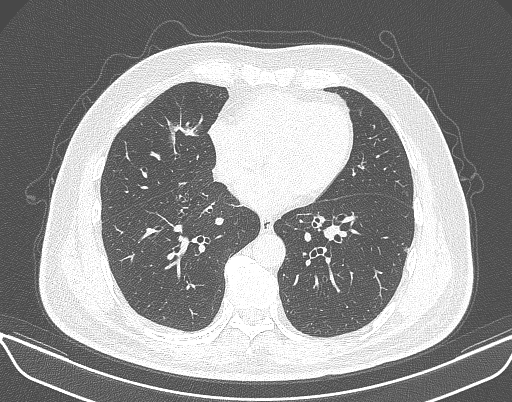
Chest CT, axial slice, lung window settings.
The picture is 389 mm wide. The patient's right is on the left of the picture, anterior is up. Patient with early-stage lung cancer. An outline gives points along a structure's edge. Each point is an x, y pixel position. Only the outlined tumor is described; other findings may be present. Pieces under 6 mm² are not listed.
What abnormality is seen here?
There is a nodule within the lower right lung, with aerated lung around it, toward the front, measuring about 19 x 16 mm on this slice. In keeping with the known early-stage lung cancer.
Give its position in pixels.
Outline: 174,122 180,127 185,127 185,131 192,137 187,137 184,134 182,135 179,131 174,130 172,132 176,133 177,137 175,139 176,142 173,144 170,137 172,133 169,129.